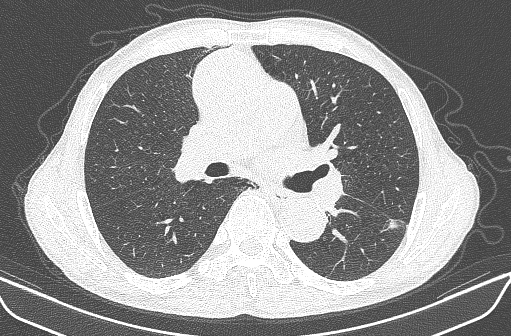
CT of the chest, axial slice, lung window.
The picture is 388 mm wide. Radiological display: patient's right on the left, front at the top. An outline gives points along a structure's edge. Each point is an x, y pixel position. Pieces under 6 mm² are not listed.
FINDINGS: Nodule within the mid left lung, with aerated lung around it, posteriorly, about 12 x 9 mm in this plane. Its edge follows 391,219 396,220 399,223 397,228 395,229 386,228 385,223.
Summary: Suspicious for primary lung cancer.